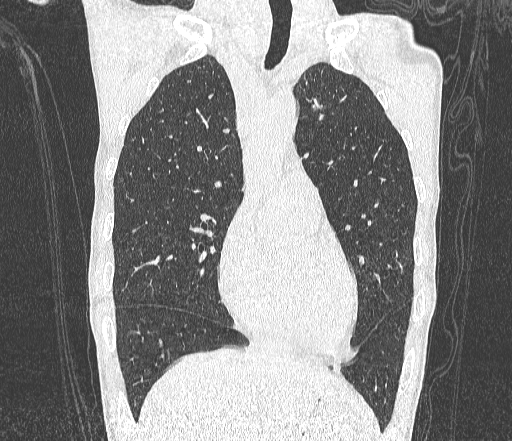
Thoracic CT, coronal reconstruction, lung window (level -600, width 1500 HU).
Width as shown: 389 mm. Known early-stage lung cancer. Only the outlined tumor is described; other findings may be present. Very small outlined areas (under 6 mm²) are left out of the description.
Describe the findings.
There is a nodule in the upper left lung, surrounded by aerated lung, measuring about 1.6 x 1.3 cm on this plane. In keeping with the known early-stage lung cancer.